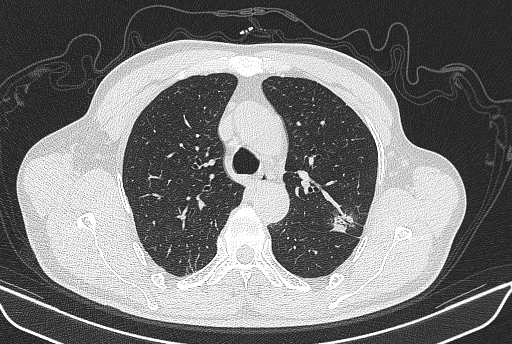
Thoracic CT, axial slice, lung window.
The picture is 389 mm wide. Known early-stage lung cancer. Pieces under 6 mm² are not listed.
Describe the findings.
A nodule is seen within the left lung, with aerated lung around it, toward the back; it measures about 22 x 19 mm here. In keeping with the known early-stage lung cancer.